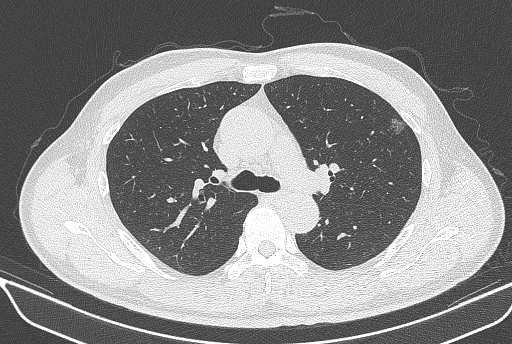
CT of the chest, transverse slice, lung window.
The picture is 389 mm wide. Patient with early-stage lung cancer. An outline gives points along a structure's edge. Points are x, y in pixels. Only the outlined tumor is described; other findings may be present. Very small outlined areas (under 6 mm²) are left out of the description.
FINDINGS: There is a nodule within the left lung, anteriorly, measuring about 13 by 12 mm on this slice. Outline: 394,118 399,119 405,126 404,129 398,134 393,133 393,129 389,126 390,120.
IMPRESSION: This is the known early-stage lung cancer.